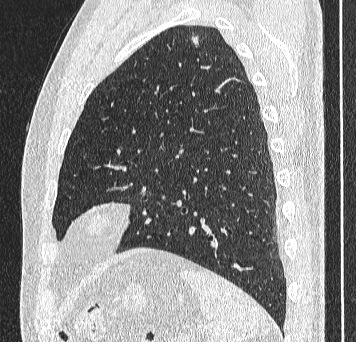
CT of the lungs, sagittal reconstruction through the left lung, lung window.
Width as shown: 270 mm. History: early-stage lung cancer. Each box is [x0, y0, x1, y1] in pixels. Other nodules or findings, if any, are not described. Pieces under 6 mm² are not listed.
- Findings: There is a nodule within the upper left lung, with aerated lung around it, measuring about 11 x 7 mm on this plane.
- Position: Its bounding box is [190, 32, 198, 45].
- Impression: This is the known early-stage lung cancer.